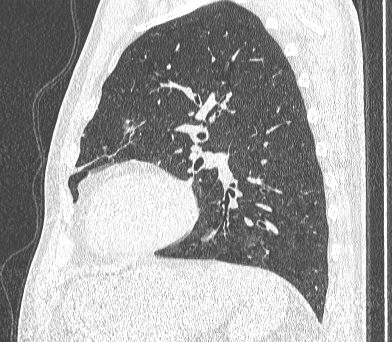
Chest CT, sagittal reformatted image of the left lung, lung window.
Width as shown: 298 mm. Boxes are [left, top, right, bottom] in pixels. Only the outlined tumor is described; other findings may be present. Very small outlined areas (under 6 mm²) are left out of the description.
FINDINGS: The outlined tumor is cut in three separate parts on this plane. The tumor lies within the mid left lung, with aerated lung around it, toward the front. Part 1 measures about 7 x 6 mm. Part 2 measures about 5 x 3 mm. Part 3 measures about 6 x 4 mm. This plane passes near the tumor's edge. Part 1. Its bounding box is [85, 159, 92, 166]. Part 2. It lies within [95, 155, 98, 161]. Part 3. Position: [128, 126, 132, 133].